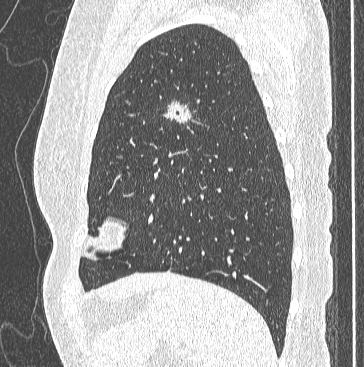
CT of the chest, sagittal reconstruction of the left lung, lung window (level -650, width 1500 HU).
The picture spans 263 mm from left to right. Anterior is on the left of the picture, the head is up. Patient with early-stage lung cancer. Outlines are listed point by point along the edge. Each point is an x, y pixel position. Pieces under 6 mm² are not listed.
FINDINGS: Nodule within the left lung, with aerated lung around it, about 20 by 20 mm in this plane. Its outline runs through 173,100 180,100 183,102 186,107 189,108 191,112 191,117 186,119 181,124 177,125 172,125 170,120 166,118 167,105 169,102.
Conclusion: In keeping with the known early-stage lung cancer.